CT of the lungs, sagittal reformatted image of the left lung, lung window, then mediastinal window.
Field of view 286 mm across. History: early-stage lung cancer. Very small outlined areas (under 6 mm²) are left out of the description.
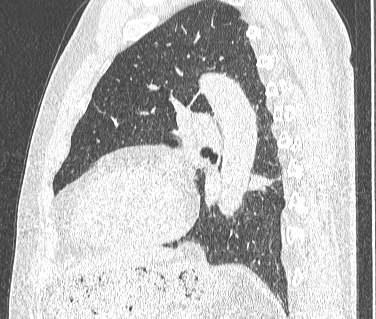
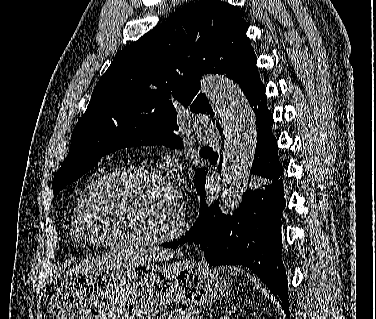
Description: Nodule in the left lung, posteriorly, about 2.1 x 1.8 cm in this plane.
Impression: This is the known early-stage lung cancer.